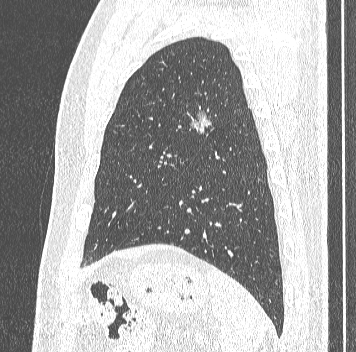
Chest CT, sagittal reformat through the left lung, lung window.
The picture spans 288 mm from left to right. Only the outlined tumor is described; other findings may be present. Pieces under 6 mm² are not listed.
Nodule in the mid left lung, surrounded by aerated lung, about 2.1 x 1.8 cm in this plane. Suspicious for primary lung cancer.